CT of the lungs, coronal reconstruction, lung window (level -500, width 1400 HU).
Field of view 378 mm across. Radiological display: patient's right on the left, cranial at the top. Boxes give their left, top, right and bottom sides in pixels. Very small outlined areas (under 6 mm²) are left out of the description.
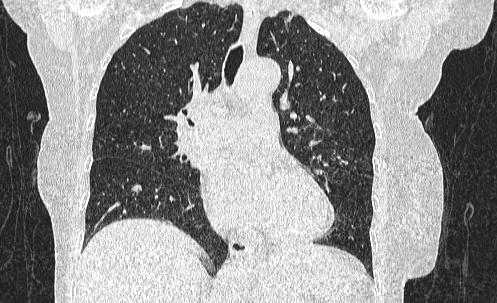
There is a nodule within the upper left lung, measuring about 16 x 8 mm on this plane. Location on the image: left=284, top=13, right=292, bottom=32. Concerning for primary lung cancer.